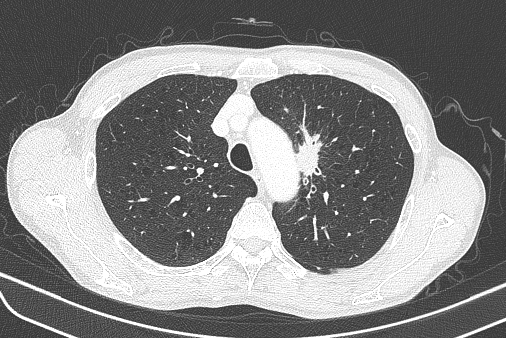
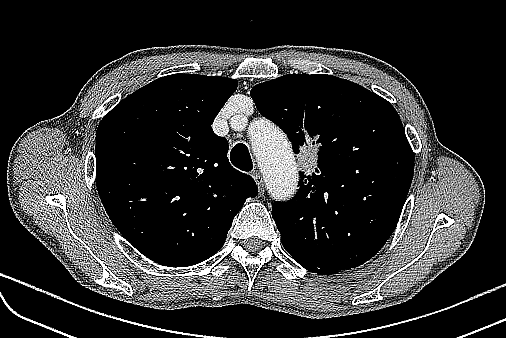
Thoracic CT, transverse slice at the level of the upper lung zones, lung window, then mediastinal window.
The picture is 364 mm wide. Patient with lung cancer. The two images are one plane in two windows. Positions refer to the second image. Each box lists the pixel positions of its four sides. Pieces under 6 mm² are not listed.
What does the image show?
Mass within the upper left lung, about 31 x 25 mm in this plane. In keeping with the known lung cancer.
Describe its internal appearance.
It has a median density of about 65 HU.
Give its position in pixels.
Location on the image: left=297, top=132, right=326, bottom=173.